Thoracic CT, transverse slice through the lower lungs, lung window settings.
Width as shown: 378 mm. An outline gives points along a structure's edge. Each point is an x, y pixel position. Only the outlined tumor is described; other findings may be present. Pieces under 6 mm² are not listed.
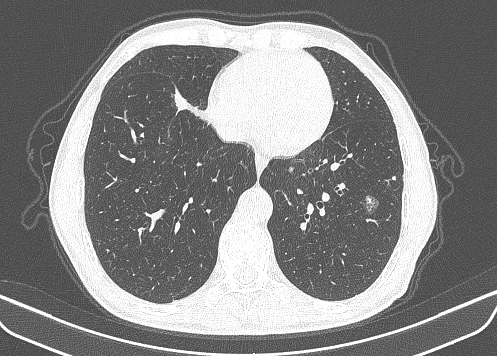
On this image: Nodule in the lower left lung, surrounded by aerated lung, about 16 by 14 mm in this plane. Its outline runs through 367,195 374,197 378,201 378,204 374,212 369,215 366,214 361,203 365,196.
Impression: Suspicious for primary lung cancer.